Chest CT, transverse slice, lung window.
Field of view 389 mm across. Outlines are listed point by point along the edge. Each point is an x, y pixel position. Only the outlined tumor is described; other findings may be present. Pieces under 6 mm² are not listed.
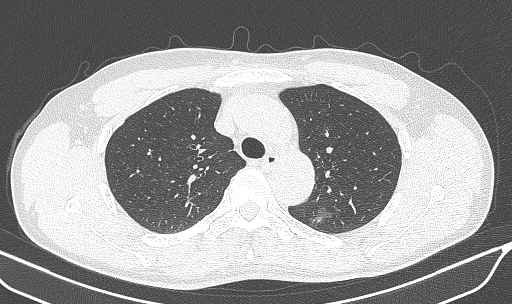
Description: This slice shows a ground-glass nodule within the upper left lung, with aerated lung around it, posteriorly, about 17 by 15 mm. Its outline runs through 314,206 316,207 318,206 320,208 324,207 328,212 332,213 332,217 331,218 325,217 322,219 322,221 313,223 312,215 314,212 312,208.
Conclusion: Suspicious for primary lung cancer.